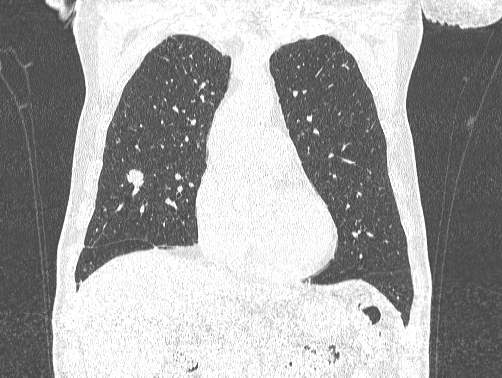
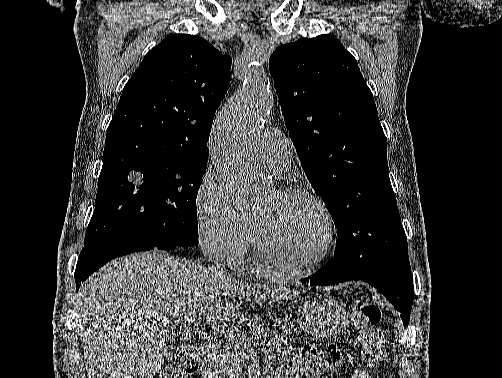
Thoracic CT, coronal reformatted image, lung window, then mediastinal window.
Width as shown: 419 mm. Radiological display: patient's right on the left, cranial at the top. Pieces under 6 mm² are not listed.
A solid nodule is seen in the mid right lung, surrounded by aerated lung; it measures about 17 by 14 mm here. Primary lung cancer should be considered.